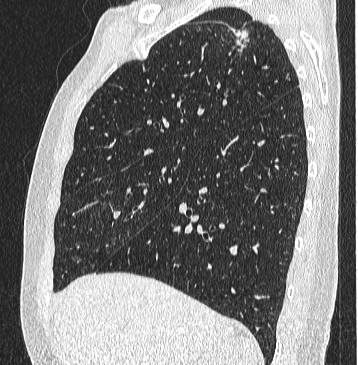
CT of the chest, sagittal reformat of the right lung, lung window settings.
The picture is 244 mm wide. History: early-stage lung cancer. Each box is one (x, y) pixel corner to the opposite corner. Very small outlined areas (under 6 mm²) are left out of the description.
Description: There is a nodule within the upper right lung, with aerated lung around it, posteriorly, measuring about 16 by 10 mm on this plane. Only the margin of the tumor lies in this plane. It lies within (234, 31) to (247, 53).